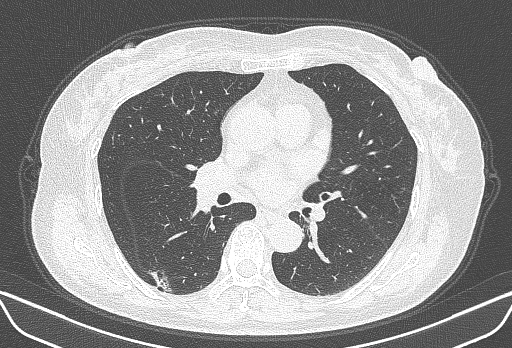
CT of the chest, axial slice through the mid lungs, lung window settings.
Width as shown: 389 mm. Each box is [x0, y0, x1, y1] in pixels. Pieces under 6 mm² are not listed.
Nodule in the mid right lung, toward the back, about 20 x 12 mm in this plane. Its bounding box is [147, 270, 169, 289]. Concerning for primary lung cancer.